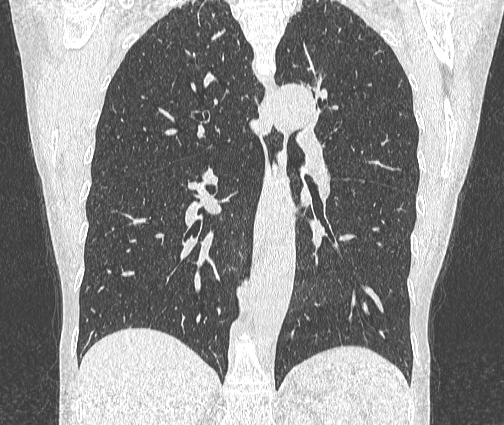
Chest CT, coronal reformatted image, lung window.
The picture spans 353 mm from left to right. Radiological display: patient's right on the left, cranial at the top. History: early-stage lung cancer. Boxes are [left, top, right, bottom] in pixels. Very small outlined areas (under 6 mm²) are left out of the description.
Description: There is a lesion in the upper left lung, measuring about 23 x 16 mm on this plane. Its bounding box is [301, 74, 331, 99].
Conclusion: This is the known early-stage lung cancer.